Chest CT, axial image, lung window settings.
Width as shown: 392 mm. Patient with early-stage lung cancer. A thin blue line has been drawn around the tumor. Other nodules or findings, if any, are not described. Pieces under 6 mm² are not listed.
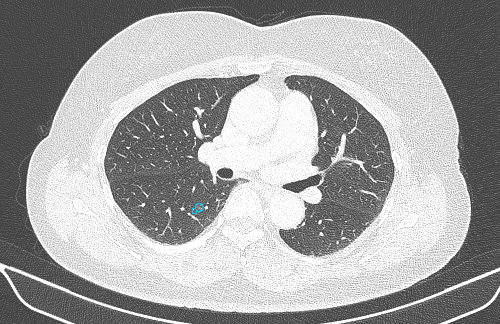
Description: This slice shows a nodule in the mid right lung, surrounded by aerated lung, posteriorly, about 9 by 6 mm. This slice lies near the lower end of the tumor.